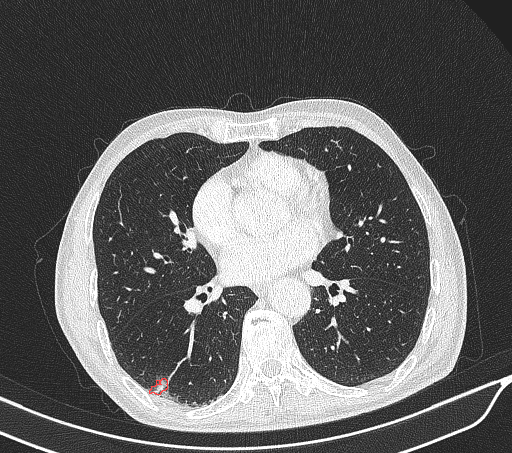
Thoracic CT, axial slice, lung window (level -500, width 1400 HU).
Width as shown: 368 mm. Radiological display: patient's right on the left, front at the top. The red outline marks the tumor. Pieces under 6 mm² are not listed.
A nodule is seen within the right lung, toward the back; it measures about 15 by 7 mm here. This slice lies near the lower end of the tumor.